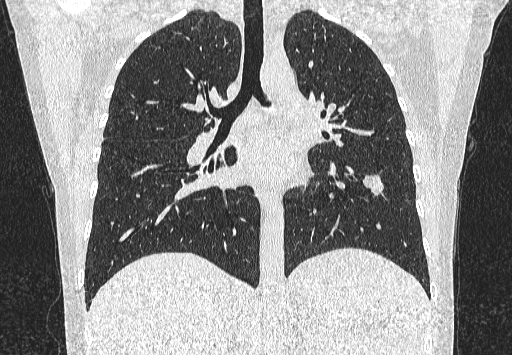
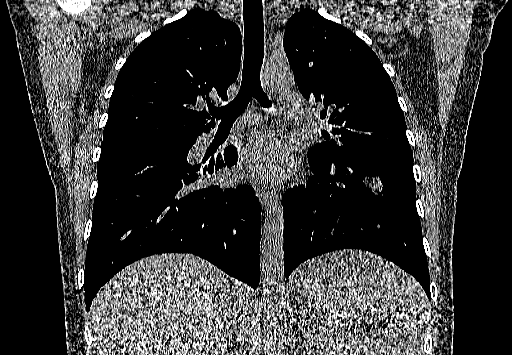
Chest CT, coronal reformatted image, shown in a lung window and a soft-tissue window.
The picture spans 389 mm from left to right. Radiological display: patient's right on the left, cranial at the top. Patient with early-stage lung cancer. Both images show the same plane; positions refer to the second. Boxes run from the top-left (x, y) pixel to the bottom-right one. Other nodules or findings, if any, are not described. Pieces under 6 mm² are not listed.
On this image: Solid nodule within the left lung, with aerated lung around it, about 21 by 17 mm in this plane. It lies within (361, 174) to (383, 194).
IMPRESSION: This is the known early-stage lung cancer.